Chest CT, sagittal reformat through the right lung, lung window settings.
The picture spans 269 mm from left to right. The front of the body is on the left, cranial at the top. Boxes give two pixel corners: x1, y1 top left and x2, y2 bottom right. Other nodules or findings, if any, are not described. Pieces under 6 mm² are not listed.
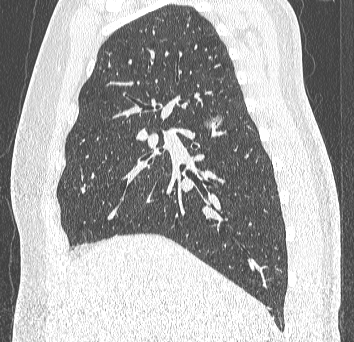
{"findings": "This plane shows a nodule within the mid right lung, with aerated lung around it, posteriorly, about 19 x 14 mm.", "position": "x1=205 y1=115 x2=224 y2=131.", "impression": "Suspicious for primary lung cancer."}